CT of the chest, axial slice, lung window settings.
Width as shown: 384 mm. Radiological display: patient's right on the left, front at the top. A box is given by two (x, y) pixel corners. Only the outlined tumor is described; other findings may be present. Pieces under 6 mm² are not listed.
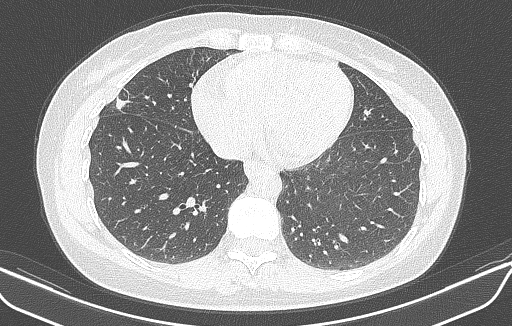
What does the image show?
There is a nodule within the lower right lung, with aerated lung around it, anteriorly, measuring about 14 x 13 mm on this slice. Concerning for primary lung cancer.
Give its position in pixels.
Its bounding box is (116, 93)-(133, 109).